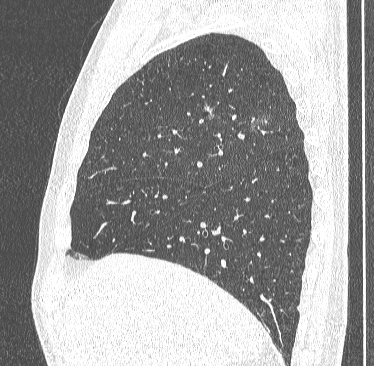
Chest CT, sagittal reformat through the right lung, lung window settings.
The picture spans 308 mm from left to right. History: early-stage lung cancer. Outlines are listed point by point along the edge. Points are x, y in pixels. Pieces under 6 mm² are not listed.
{"findings": "Nodule in the mid right lung, surrounded by aerated lung, toward the back, about 1.6 x 1.3 cm in this plane.", "position": "Its outline runs through 262,116 268,121 267,128 264,129 261,126 257,131 255,132 252,131 251,121 256,118 259,120.", "impression": "In keeping with the known early-stage lung cancer."}